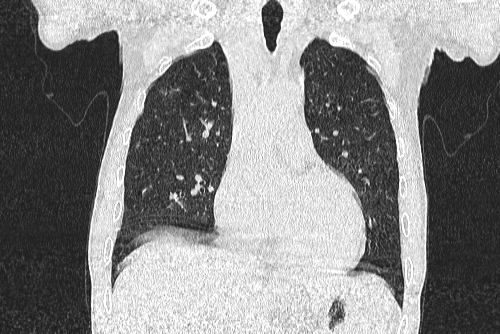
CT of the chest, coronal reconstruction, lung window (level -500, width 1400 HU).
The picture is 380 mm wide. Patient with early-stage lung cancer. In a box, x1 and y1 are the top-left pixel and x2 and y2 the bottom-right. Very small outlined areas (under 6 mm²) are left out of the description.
This plane shows a pure ground-glass nodule within the upper right lung, with aerated lung around it, about 1.4 x 1.3 cm. Location on the image: x1=159 y1=84 x2=176 y2=98. In keeping with the known early-stage lung cancer.